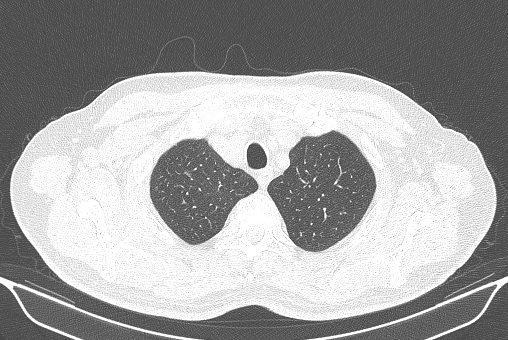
CT of the chest, transverse slice, lung window settings.
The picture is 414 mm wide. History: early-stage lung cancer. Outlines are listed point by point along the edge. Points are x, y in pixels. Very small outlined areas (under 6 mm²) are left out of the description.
{"findings": "A nodule is seen in the upper right lung, surrounded by aerated lung; it measures about 9 by 6 mm here.", "position": "(187, 171) (192, 174) (193, 178) (191, 180) (185, 174).", "impression": "This is the known early-stage lung cancer."}